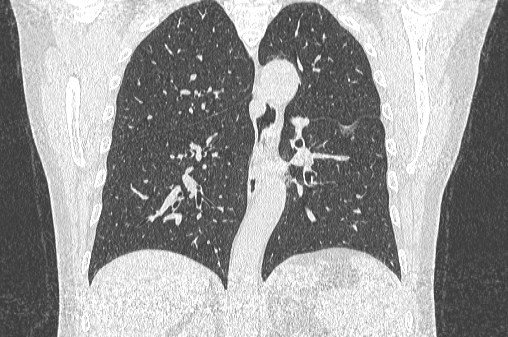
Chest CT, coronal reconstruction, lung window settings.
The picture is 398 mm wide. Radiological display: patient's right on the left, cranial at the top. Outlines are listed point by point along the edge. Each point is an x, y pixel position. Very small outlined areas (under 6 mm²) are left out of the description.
Nodule within the mid left lung, with aerated lung around it, about 16 x 11 mm in this plane. Its outline runs through 355,120 355,124 357,128 353,129 352,133 351,132 350,133 348,132 346,134 341,133 340,126 342,124 346,125 353,124. Primary lung cancer should be considered.